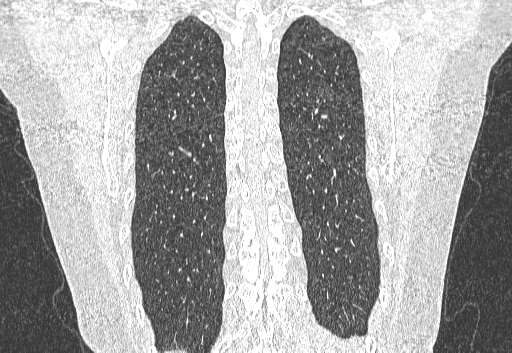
Thoracic CT, coronal reformat, lung window (level -600, width 1500 HU).
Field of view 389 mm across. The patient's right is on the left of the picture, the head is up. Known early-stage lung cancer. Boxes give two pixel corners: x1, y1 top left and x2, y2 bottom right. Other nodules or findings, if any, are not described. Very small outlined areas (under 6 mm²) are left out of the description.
{"findings": "There is a nodule within the upper left lung, with aerated lung around it, measuring about 6 x 3 mm on this plane. This plane passes near the tumor's edge.", "position": "Its bounding box is x1=319 y1=91 x2=322 y2=98."}